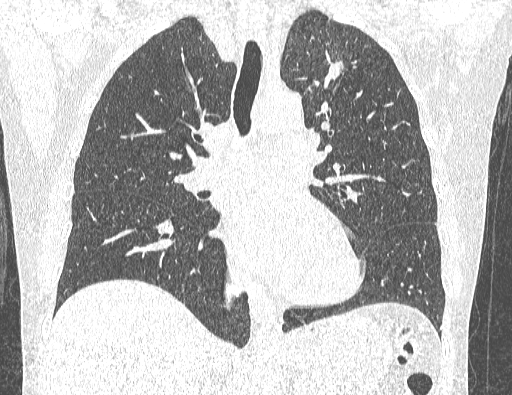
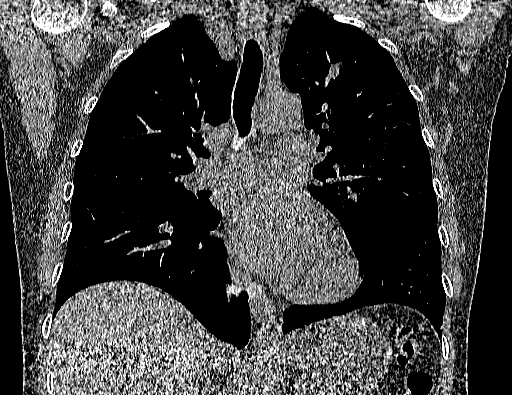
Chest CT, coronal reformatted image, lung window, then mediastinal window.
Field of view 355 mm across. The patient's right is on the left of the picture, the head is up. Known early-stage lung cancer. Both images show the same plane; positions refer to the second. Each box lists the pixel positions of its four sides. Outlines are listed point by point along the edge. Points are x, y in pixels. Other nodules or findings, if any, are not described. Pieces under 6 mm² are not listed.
Findings: Two separate areas of tumor are outlined on this plane. The tumor lies in the upper left lung, surrounded by aerated lung. Part 1 measures about 24 x 16 mm. Part 2 measures about 4 by 4 mm. Part 1. Outline: (326, 52) (330, 53) (330, 57) (334, 61) (345, 62) (346, 71) (346, 74) (344, 74) (342, 77) (339, 77) (338, 75) (336, 80) (333, 80) (332, 78) (331, 83) (327, 86) (325, 78) (329, 71) (330, 63) (325, 57). Part 2. Position: left=348, top=66, right=351, bottom=70.
Impression: In keeping with the known early-stage lung cancer.